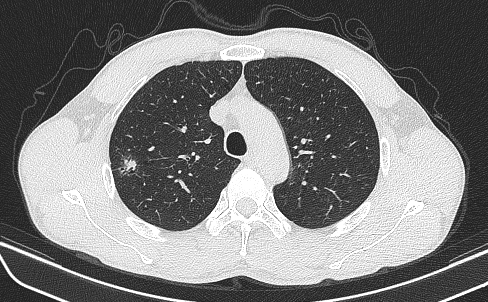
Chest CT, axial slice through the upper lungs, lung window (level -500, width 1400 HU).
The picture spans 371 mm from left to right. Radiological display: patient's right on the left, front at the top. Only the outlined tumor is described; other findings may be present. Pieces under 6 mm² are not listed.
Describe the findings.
Nodule in the upper right lung, surrounded by aerated lung, about 1.8 x 1.7 cm in this plane. Suspicious for primary lung cancer.